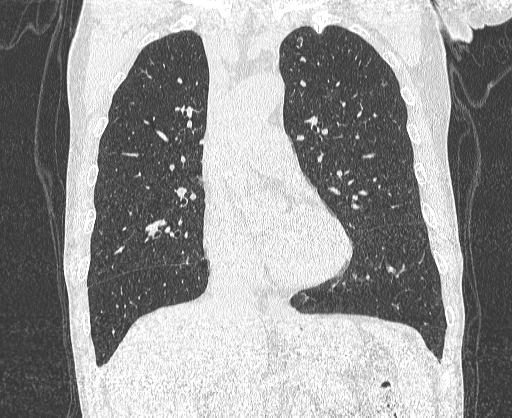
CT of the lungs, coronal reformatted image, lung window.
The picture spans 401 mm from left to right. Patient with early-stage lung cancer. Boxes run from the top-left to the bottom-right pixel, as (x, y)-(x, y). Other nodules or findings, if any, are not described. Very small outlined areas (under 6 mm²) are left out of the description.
- Findings: Nodule within the upper left lung, with aerated lung around it, about 1.1 x 1.0 cm in this plane. This plane passes near the tumor's edge.
- Position: (328, 89)-(339, 101).